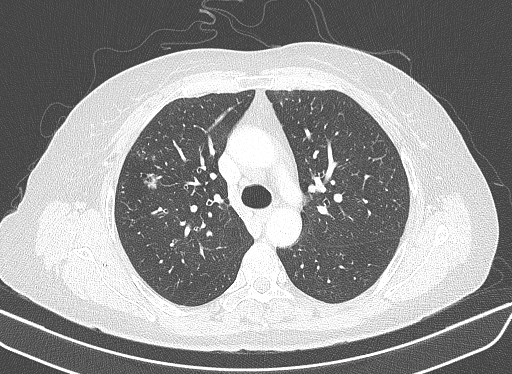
Chest CT, transverse slice, lung window settings.
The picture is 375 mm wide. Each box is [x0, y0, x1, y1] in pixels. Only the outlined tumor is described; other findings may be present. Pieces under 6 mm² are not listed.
On this image: Nodule within the right lung, with aerated lung around it, about 14 x 13 mm in this plane. It lies within [145, 172, 160, 189].
Conclusion: Suspicious for primary lung cancer.